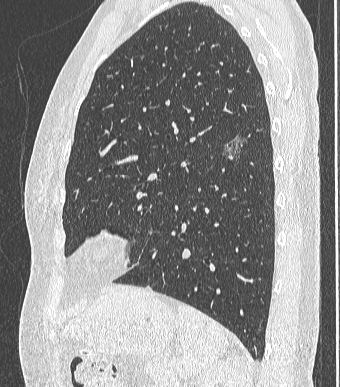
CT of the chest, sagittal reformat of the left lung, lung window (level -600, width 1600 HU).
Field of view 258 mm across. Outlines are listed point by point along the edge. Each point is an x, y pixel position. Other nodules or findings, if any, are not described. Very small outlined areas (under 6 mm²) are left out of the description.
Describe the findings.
A nodule is seen within the mid left lung, with aerated lung around it, toward the back; it measures about 25 by 15 mm here. Primary lung cancer should be considered.
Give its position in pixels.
Its outline runs through 235,134 245,134 247,141 245,145 243,145 242,148 239,150 239,156 231,157 228,160 226,157 223,157 223,151 225,149 226,143 229,140 233,140.